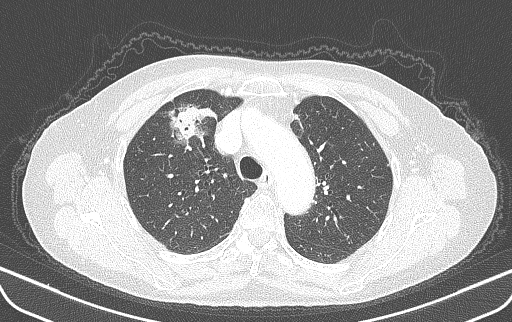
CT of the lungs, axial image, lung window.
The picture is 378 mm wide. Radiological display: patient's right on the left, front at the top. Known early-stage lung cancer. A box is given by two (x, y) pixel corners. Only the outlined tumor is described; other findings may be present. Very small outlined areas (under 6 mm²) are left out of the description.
Description: A mass is seen within the upper right lung, with aerated lung around it, anteriorly; it measures about 36 by 27 mm here. Location on the image: (168, 107)-(215, 146).
Summary: In keeping with the known early-stage lung cancer.